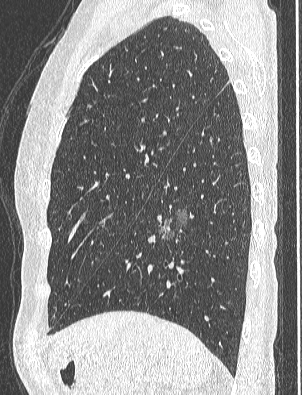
CT of the lungs, sagittal reformat through the left lung, lung window.
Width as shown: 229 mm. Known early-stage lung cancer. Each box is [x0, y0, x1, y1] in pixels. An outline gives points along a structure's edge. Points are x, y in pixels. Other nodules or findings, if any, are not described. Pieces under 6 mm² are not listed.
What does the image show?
Three separate areas of tumor are outlined on this plane. The tumor lies within the lower left lung, with aerated lung around it. Part 1 measures about 21 x 17 mm. Part 2 measures about 1.6 x 1.0 cm. Part 3 measures about 4 by 3 mm. This is the known early-stage lung cancer.
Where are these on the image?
Part 1. Its outline runs through 167,217 170,218 169,224 170,227 175,230 177,234 179,229 182,230 183,236 182,239 180,240 179,239 178,240 162,239 162,234 160,232 160,229 167,227 165,223 165,220. Part 2. Position: [177, 208, 188, 227]. Part 3. Its bounding box is [173, 221, 176, 225].